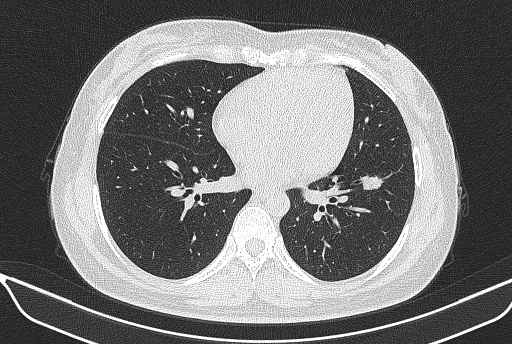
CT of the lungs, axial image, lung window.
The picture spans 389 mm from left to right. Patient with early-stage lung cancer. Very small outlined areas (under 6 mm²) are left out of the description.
This slice shows a solid nodule within the left lung, with aerated lung around it, about 1.9 x 1.4 cm. In keeping with the known early-stage lung cancer.